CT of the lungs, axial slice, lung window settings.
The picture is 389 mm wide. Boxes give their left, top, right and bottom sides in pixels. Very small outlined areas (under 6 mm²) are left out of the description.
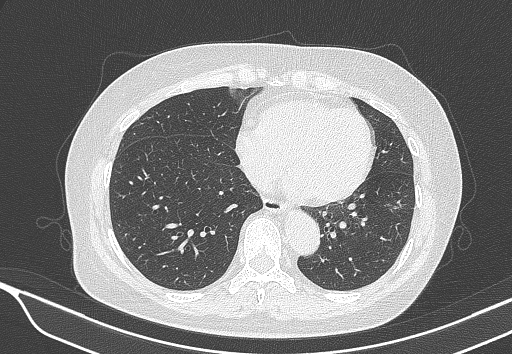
- Findings: Nodule in the lower left lung, surrounded by aerated lung, about 6 x 5 mm in this plane. This slice lies near the lower end of the tumor.
- Position: Its bounding box is left=393, top=203, right=399, bottom=209.